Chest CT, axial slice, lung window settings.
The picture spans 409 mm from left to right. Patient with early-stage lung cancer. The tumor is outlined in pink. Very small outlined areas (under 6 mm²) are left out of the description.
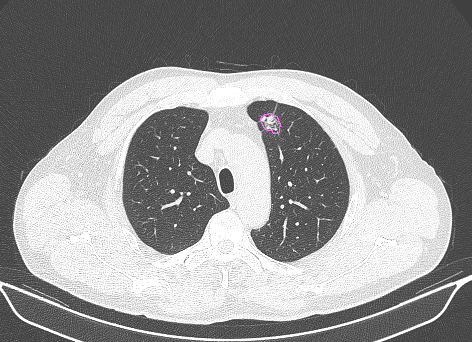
On this image: There is a nodule within the upper left lung, anteriorly, measuring about 19 x 14 mm on this slice.
IMPRESSION: This is the known early-stage lung cancer.